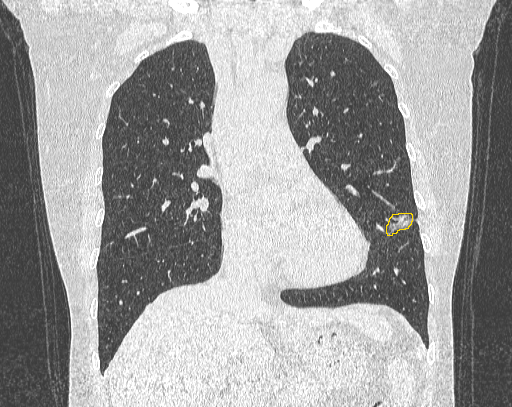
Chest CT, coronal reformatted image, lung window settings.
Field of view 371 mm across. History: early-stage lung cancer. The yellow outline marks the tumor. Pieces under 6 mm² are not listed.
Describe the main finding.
Nodule within the left lung, with aerated lung around it, about 22 x 14 mm in this plane. This is the known early-stage lung cancer.